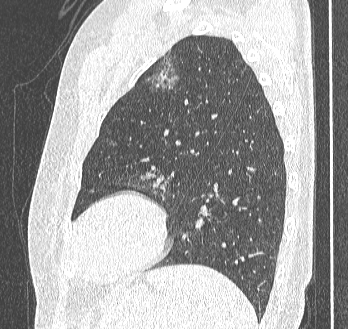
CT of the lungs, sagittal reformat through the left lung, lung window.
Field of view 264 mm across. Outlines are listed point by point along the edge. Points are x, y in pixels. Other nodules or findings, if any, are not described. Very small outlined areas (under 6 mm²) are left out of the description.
- Findings: Nodule in the upper left lung, surrounded by aerated lung, about 3.4 x 2.4 cm in this plane.
- Position: 167,54 175,54 175,73 178,74 178,79 175,89 172,91 161,91 159,89 152,89 149,85 145,85 145,79 147,79 149,75 151,75 157,69 158,64 162,63.
- Impression: Suspicious for primary lung cancer.